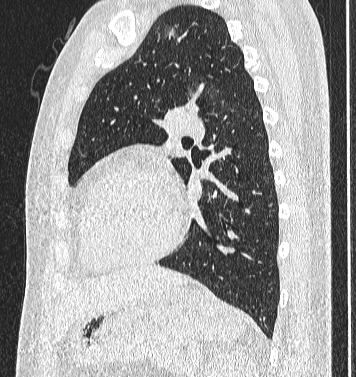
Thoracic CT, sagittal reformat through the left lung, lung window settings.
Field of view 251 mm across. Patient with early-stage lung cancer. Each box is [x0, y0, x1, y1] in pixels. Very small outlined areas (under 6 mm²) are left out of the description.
{"findings": "There is a nodule in the upper left lung, surrounded by aerated lung, measuring about 13 x 13 mm on this plane.", "position": "It lies within [163, 24, 179, 40].", "impression": "In keeping with the known early-stage lung cancer."}